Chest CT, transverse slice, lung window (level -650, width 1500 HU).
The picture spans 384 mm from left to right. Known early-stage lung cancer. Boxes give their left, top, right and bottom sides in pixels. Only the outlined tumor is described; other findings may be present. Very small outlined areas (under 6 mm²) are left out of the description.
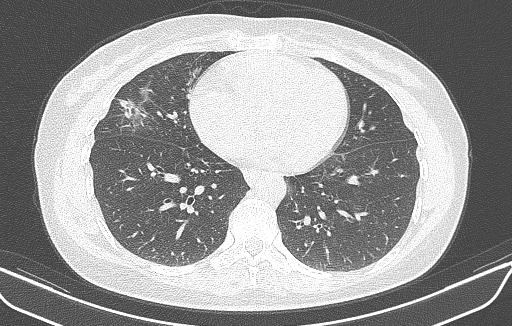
FINDINGS: A nodule is seen in the lower right lung, surrounded by aerated lung, toward the front; it measures about 16 by 14 mm here. Location on the image: left=121, top=100, right=139, bottom=115.
Impression: This is the known early-stage lung cancer.